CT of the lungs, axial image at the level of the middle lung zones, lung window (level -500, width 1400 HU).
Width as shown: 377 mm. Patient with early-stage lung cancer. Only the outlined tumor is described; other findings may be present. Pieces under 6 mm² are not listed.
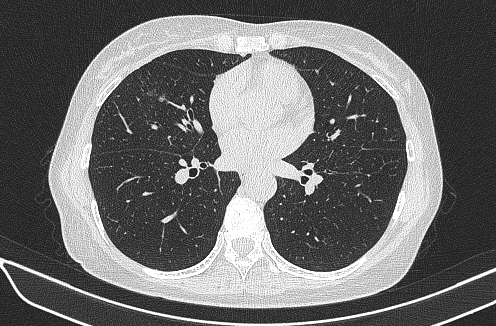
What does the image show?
A lesion is seen in the mid right lung, surrounded by aerated lung, anteriorly; it measures about 22 x 16 mm here. This slice lies near the lower end of the tumor.